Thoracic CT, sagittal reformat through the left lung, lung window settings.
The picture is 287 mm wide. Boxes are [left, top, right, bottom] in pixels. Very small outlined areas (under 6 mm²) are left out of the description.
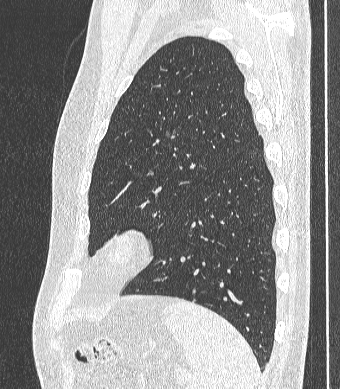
This plane shows a nodule in the left lung, surrounded by aerated lung, about 10 by 8 mm. This plane passes near the tumor's edge. Its bounding box is [168, 129, 175, 139].